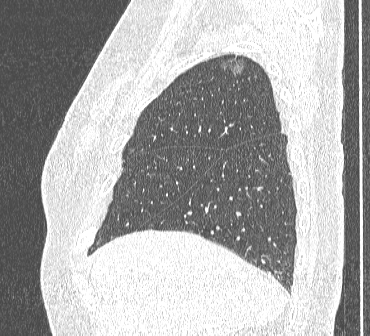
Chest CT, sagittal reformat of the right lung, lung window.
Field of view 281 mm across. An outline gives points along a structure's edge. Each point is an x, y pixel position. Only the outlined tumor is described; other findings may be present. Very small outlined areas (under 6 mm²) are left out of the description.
Findings: Nodule within the upper right lung, with aerated lung around it, about 2.0 x 1.6 cm in this plane. Its edge follows (235, 55) (238, 55) (240, 62) (246, 63) (244, 70) (239, 75) (234, 75) (233, 73) (231, 73) (229, 67) (221, 66) (222, 62) (226, 63) (233, 62).
Summary: Primary lung cancer should be considered.